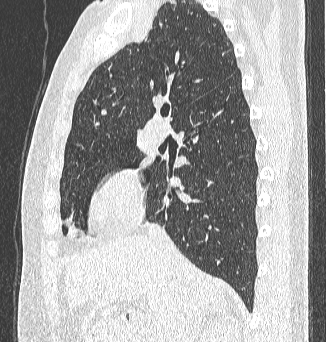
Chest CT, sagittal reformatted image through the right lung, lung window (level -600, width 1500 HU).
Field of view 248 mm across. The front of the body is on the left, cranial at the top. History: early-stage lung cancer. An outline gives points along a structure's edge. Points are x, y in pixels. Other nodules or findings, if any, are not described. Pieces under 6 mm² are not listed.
Findings: This plane shows a nodule within the upper right lung, with aerated lung around it, about 10 by 6 mm. Only the margin of the tumor lies in this plane. Its edge follows 158,21 162,22 161,33 158,32.